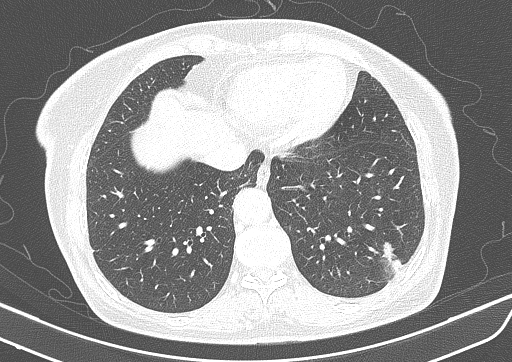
Thoracic CT, axial slice at the level of the lower lung zones, lung window (level -700, width 1500 HU).
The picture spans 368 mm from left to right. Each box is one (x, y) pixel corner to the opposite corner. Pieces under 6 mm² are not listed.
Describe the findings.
Solid nodule within the lower left lung, posteriorly, about 22 by 15 mm in this plane. Primary lung cancer should be considered.
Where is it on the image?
It lies within (379, 244) to (401, 273).